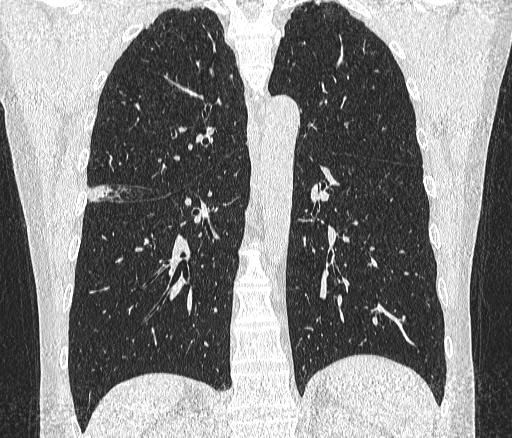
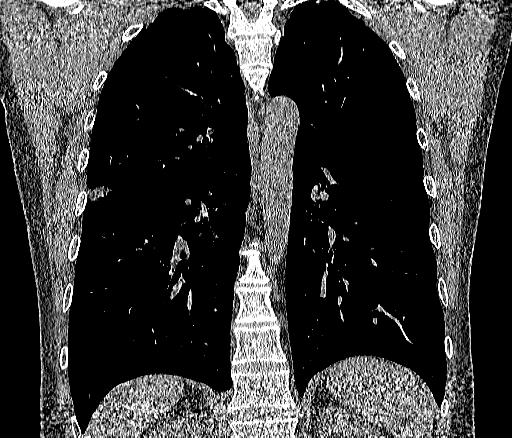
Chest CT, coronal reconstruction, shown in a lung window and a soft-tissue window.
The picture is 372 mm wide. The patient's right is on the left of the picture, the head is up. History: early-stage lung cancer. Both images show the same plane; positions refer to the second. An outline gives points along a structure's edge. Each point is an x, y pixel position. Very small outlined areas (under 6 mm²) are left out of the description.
Findings: Nodule in the mid right lung, about 2.1 x 1.4 cm in this plane. Outline: 94,184 111,184 114,193 109,194 107,197 99,197 96,200 90,200 87,197 86,190 89,187 91,189.
IMPRESSION: This is the known early-stage lung cancer.